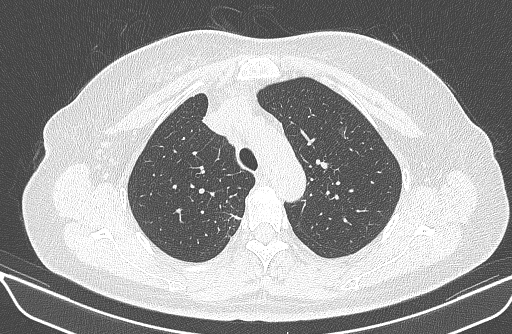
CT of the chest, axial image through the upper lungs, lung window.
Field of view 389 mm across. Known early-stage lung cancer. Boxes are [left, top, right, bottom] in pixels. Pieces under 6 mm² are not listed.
There is a nodule in the upper left lung, surrounded by aerated lung, anteriorly, measuring about 13 x 10 mm on this slice. The tumor is larger on the slices below. Location on the image: [338, 127, 352, 139].